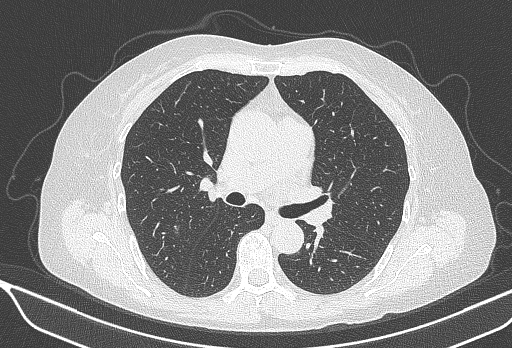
Thoracic CT, axial slice through the mid lungs, lung window.
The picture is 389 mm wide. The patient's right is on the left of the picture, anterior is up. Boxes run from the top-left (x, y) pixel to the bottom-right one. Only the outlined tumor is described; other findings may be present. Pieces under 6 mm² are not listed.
FINDINGS: This slice shows a nodule within the mid right lung, with aerated lung around it, toward the back, about 9 by 8 mm. Position: (173, 225) to (183, 234).
Conclusion: Primary lung cancer should be considered.